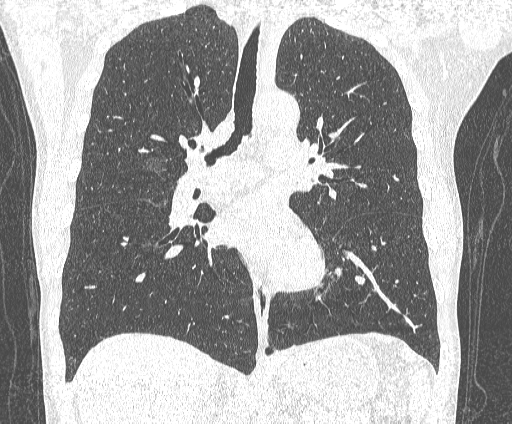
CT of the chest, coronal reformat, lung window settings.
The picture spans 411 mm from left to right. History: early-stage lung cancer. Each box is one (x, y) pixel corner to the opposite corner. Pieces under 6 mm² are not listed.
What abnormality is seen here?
This plane shows a lesion in the mid right lung, surrounded by aerated lung, about 16 by 15 mm. This is the known early-stage lung cancer.
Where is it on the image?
Location on the image: (144, 157) to (161, 173).